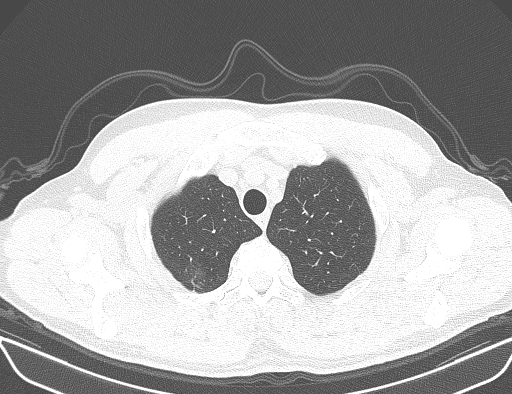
CT of the chest, transverse slice through the upper lungs, lung window.
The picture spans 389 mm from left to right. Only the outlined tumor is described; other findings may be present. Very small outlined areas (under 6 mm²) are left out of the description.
Description: A nodule is seen within the upper right lung, with aerated lung around it, posteriorly; it measures about 16 by 15 mm here.
Conclusion: Primary lung cancer should be considered.